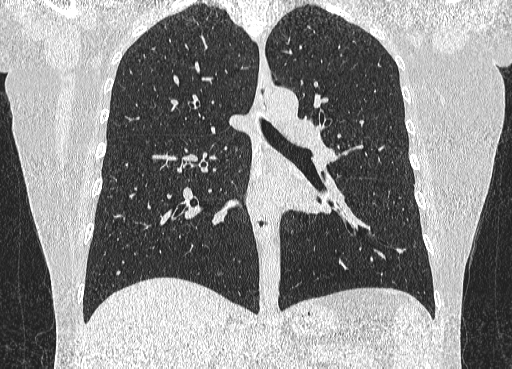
CT of the lungs, coronal reformatted image, lung window.
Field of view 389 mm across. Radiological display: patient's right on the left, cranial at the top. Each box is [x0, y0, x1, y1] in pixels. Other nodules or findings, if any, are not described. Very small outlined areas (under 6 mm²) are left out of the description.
Findings: This plane shows a nodule within the lower right lung, about 8 by 5 mm. Only the margin of the tumor lies in this plane. Location on the image: [215, 270, 222, 278].